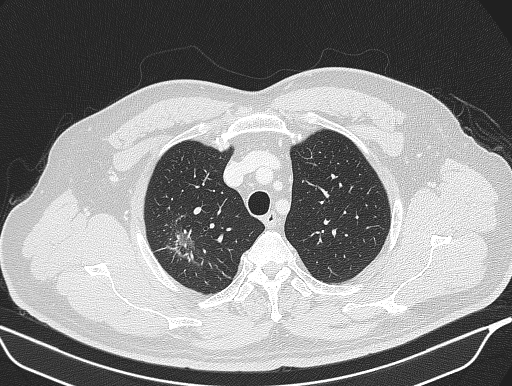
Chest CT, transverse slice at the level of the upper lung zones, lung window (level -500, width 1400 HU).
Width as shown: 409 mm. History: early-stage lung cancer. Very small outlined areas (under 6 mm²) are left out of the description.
A lesion is seen in the upper right lung, surrounded by aerated lung; it measures about 21 x 12 mm here. In keeping with the known early-stage lung cancer.